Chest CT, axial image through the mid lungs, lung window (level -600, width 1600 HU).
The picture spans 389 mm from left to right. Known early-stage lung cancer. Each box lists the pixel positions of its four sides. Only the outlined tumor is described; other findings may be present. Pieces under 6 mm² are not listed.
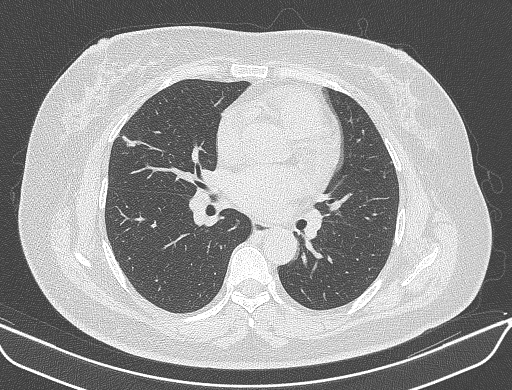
This slice shows a solid nodule within the mid right lung, with aerated lung around it, anteriorly, about 1.4 x 1.0 cm. It lies within left=123, top=134, right=140, bottom=146. This is the known early-stage lung cancer.